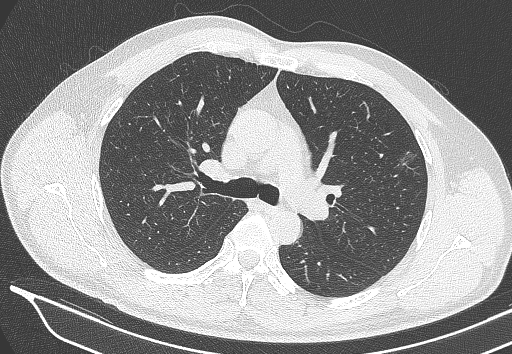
Thoracic CT, axial image, lung window.
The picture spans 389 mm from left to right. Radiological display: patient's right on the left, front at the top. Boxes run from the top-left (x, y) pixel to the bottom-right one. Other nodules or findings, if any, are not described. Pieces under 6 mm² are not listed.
A nodule is seen within the left lung, with aerated lung around it; it measures about 15 by 13 mm here. Location on the image: (399, 152) to (414, 169). Primary lung cancer should be considered.